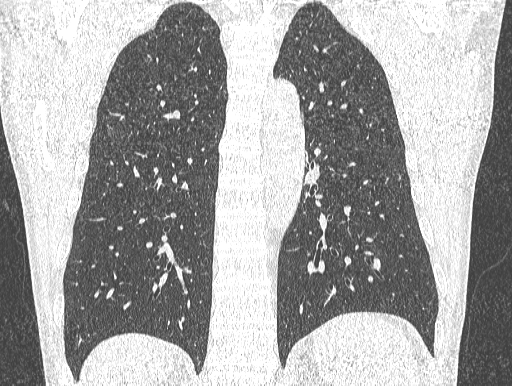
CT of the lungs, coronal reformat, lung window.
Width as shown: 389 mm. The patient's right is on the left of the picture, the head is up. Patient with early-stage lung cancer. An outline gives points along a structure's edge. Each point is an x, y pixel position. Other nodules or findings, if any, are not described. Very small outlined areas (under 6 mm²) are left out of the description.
FINDINGS: A nodule is seen within the right lung, with aerated lung around it; it measures about 10 x 5 mm here. Only the margin of the tumor lies in this plane. Outline: (111, 125) (113, 126) (113, 129) (111, 132) (111, 135) (108, 137) (106, 135) (106, 132) (110, 128).